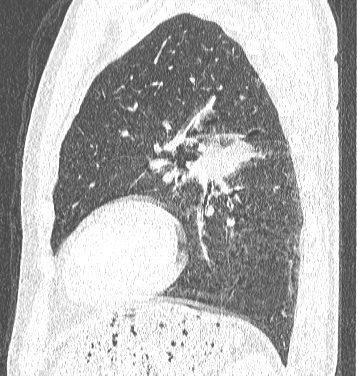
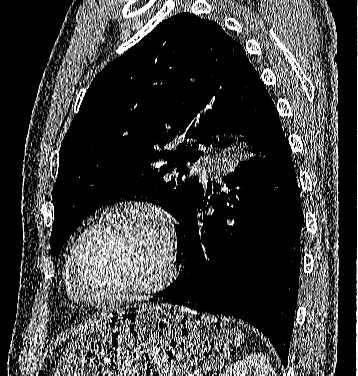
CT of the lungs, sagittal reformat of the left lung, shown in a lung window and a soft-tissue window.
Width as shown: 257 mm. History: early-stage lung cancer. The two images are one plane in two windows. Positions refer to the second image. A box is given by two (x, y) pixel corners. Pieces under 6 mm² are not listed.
FINDINGS: A solid mass is seen in the mid left lung, toward the back; it measures about 40 x 31 mm here. Position: (200, 141)-(249, 188).
Impression: In keeping with the known early-stage lung cancer.